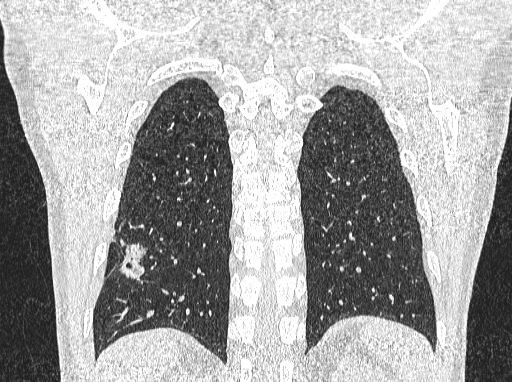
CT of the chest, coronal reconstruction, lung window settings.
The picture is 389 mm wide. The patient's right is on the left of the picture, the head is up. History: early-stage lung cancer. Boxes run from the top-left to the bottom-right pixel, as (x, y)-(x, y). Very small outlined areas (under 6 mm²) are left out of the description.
Findings: Solid mass in the lower right lung, surrounded by aerated lung, about 3.4 x 2.6 cm in this plane. It lies within (120, 238)-(147, 279).
Summary: In keeping with the known early-stage lung cancer.